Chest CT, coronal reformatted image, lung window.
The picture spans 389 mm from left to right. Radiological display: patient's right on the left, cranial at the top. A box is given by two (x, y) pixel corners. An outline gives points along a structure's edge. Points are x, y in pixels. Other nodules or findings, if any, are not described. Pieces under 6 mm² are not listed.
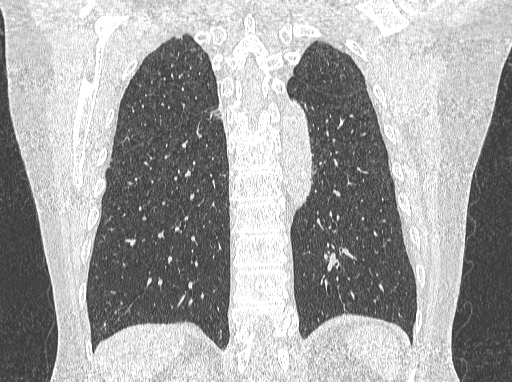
Description: The outlined tumor is cut in two separate parts on this plane. The tumor lies in the lower left lung. Part 1 measures about 6 x 6 mm. Part 2 measures about 5 by 2 mm. This plane passes near the tumor's edge. Part 1. Its bounding box is (332, 257)-(338, 262). Part 2. Its outline runs through (343, 253) (348, 253) (348, 254) (343, 254).